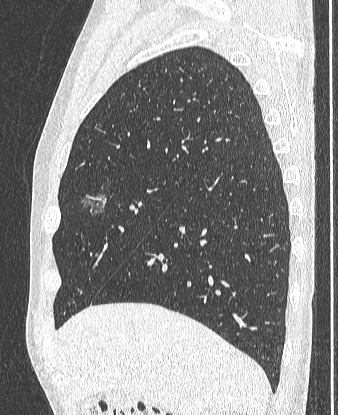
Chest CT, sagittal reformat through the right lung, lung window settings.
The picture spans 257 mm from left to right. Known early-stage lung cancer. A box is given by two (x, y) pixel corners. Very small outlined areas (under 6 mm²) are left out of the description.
Description: A nodule is seen within the mid right lung, with aerated lung around it, toward the front; it measures about 23 x 21 mm here. Position: (80, 190)-(109, 215).
Summary: This is the known early-stage lung cancer.